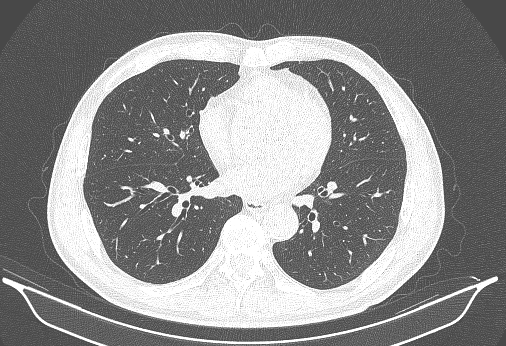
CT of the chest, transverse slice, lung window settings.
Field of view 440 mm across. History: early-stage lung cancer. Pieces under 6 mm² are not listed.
On this image: Nodule in the right lung, surrounded by aerated lung, about 17 by 10 mm in this plane. This slice lies near the upper end of the tumor.